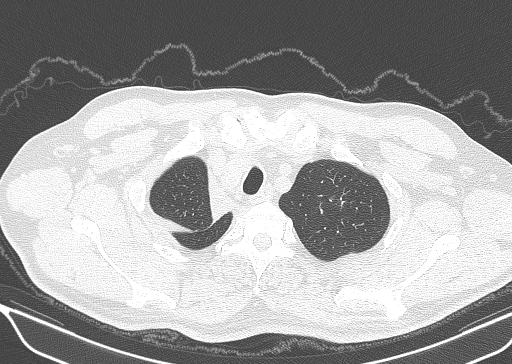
Chest CT, 4 axial slices from top to bottom, lung window (level -650, width 1500 HU).
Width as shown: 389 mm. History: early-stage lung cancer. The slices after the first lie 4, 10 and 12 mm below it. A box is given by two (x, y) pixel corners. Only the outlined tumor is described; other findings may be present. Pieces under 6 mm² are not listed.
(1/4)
This slice shows a nodule within the upper left lung, with aerated lung around it, about 10 x 5 mm. The tumor is larger on the slices below. It lies within (332, 200)-(344, 207).
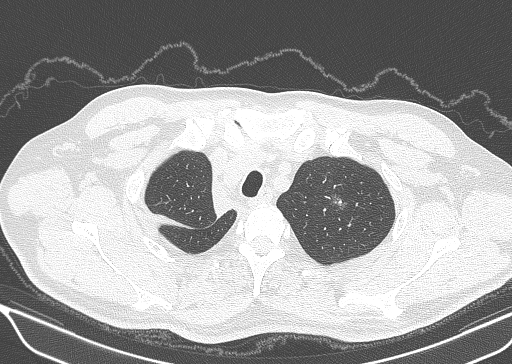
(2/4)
At this level it is about 16 x 11 mm. Its bounding box is (327, 193)-(346, 208).
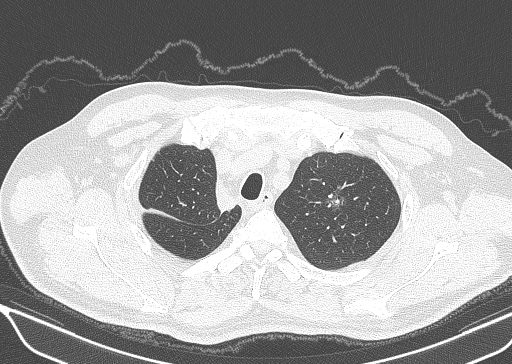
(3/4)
At this level it is about 16 by 12 mm. Its bounding box is (326, 194)-(346, 209).
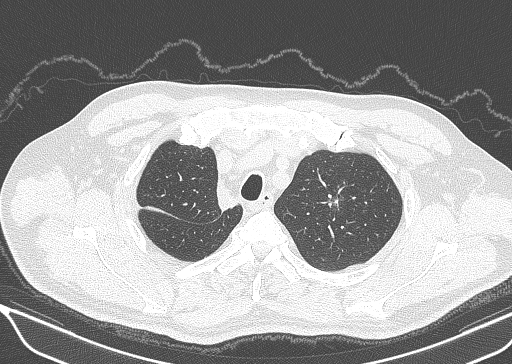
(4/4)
At this level it is about 14 by 12 mm. Its bounding box is (327, 195)-(344, 210).
Impression: Nodule measuring 16 x 12 mm on its widest slice and 18 mm from top to bottom, volume about 1.6 mL. In keeping with the known early-stage lung cancer.